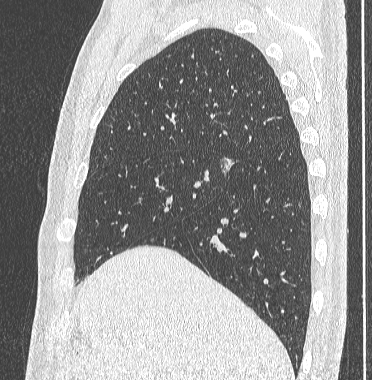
CT of the chest, sagittal reformat through the right lung, lung window settings.
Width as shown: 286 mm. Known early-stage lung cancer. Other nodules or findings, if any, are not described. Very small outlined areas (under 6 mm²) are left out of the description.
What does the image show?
There is a nodule in the mid right lung, surrounded by aerated lung, measuring about 16 by 15 mm on this plane. This is the known early-stage lung cancer.